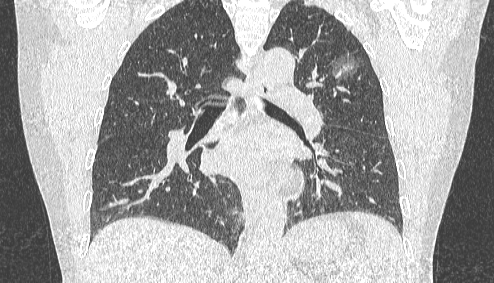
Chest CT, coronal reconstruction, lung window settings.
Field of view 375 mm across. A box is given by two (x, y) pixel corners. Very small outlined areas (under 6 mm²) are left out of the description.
Nodule within the upper left lung, with aerated lung around it, about 2.5 x 2.0 cm in this plane. Location on the image: (333, 55)-(358, 81). Primary lung cancer should be considered.